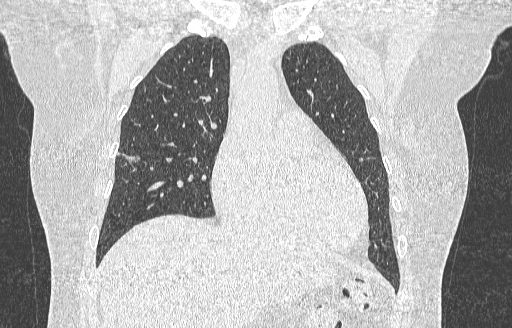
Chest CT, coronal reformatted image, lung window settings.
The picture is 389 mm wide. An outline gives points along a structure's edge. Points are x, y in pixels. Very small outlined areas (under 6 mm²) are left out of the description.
FINDINGS: A nodule is seen in the mid right lung, surrounded by aerated lung; it measures about 13 x 9 mm here. Its edge follows 125,154 138,154 140,157 139,161 134,161 131,164 128,160 125,160 124,158.
Impression: Suspicious for primary lung cancer.